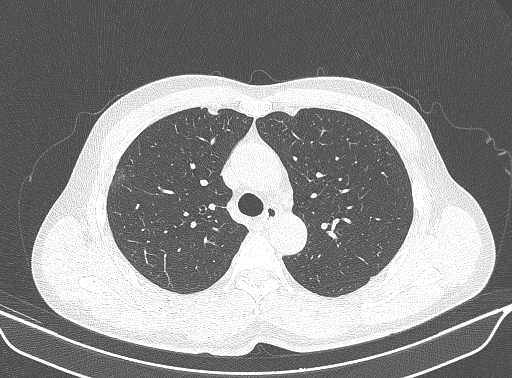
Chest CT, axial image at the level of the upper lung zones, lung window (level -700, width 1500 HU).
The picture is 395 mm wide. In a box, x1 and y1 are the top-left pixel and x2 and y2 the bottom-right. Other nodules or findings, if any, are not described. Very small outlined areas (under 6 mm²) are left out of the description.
FINDINGS: A nodule is seen within the upper right lung; it measures about 16 by 14 mm here. Its bounding box is x1=114 y1=170 x2=131 y2=188.
IMPRESSION: Suspicious for primary lung cancer.